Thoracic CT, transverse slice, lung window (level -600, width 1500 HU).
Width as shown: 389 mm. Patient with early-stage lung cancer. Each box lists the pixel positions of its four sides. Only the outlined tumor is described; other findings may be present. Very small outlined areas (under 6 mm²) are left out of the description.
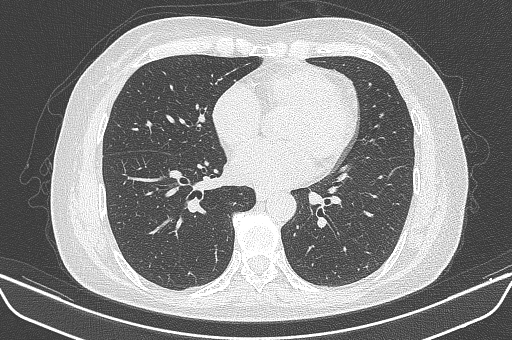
There is a nodule within the left lung, with aerated lung around it, posteriorly, measuring about 8 x 5 mm on this slice. The tumor is larger on the slices above. Position: left=364, top=261, right=371, bottom=270.